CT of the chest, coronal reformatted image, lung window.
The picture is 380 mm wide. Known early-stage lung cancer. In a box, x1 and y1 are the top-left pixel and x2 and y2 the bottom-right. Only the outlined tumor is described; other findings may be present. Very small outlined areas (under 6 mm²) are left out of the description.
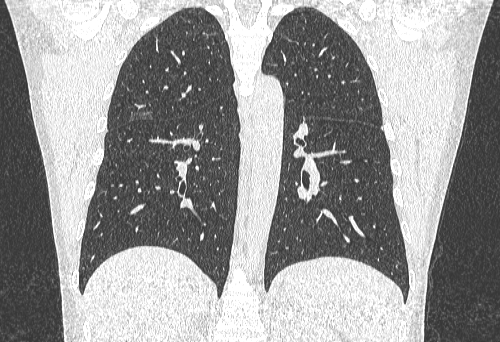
FINDINGS: A nodule is seen within the right lung, with aerated lung around it; it measures about 15 by 6 mm here. Only the margin of the tumor lies in this plane. Its bounding box is x1=134 y1=112 x2=152 y2=117.